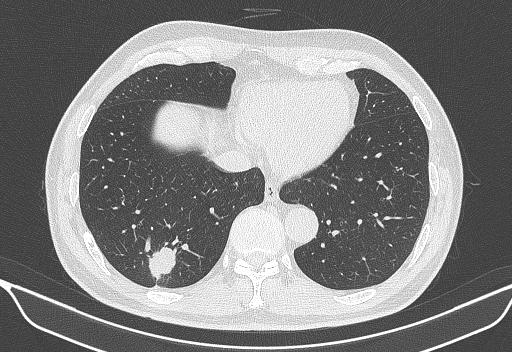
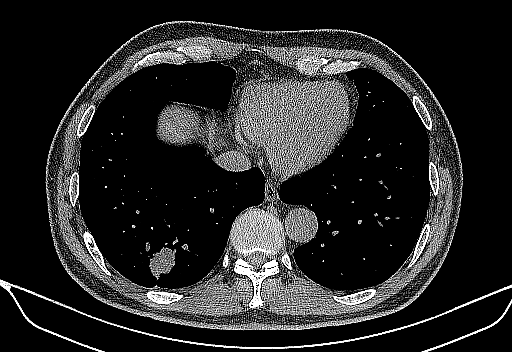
Thoracic CT, axial slice at the level of the lower lung zones, shown in a lung window and a soft-tissue window.
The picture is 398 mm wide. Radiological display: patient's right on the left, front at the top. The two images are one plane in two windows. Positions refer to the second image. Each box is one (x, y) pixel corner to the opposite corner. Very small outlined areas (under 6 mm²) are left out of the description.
A solid nodule is seen within the lower right lung, with aerated lung around it, posteriorly; it measures about 28 x 20 mm here. It has a median attenuation of about 25 HU. Location on the image: (149, 248) to (175, 279). Primary lung cancer should be considered.